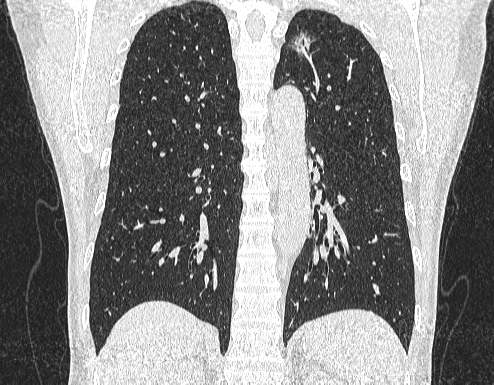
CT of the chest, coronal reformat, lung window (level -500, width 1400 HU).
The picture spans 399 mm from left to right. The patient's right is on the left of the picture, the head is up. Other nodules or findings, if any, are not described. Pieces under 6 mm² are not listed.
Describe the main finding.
A nodule is seen in the upper left lung; it measures about 2.4 x 2.1 cm here. Suspicious for primary lung cancer.